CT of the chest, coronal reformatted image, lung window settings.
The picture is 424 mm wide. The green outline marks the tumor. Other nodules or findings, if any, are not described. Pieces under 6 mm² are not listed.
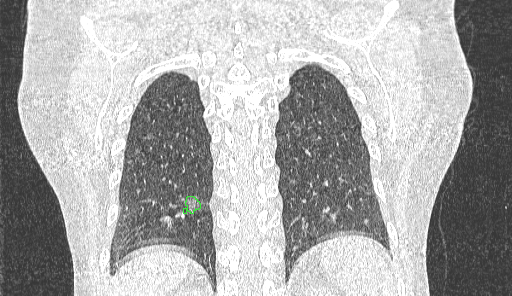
A nodule is seen within the lower right lung, with aerated lung around it; it measures about 14 by 11 mm here. Suspicious for primary lung cancer.